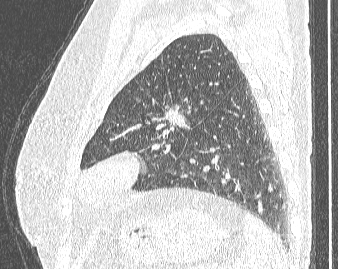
Thoracic CT, sagittal reconstruction through the left lung, lung window settings.
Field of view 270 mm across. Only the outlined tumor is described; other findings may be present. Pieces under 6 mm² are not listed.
A lesion is seen in the mid left lung, surrounded by aerated lung; it measures about 2.7 x 2.2 cm here. Concerning for primary lung cancer.